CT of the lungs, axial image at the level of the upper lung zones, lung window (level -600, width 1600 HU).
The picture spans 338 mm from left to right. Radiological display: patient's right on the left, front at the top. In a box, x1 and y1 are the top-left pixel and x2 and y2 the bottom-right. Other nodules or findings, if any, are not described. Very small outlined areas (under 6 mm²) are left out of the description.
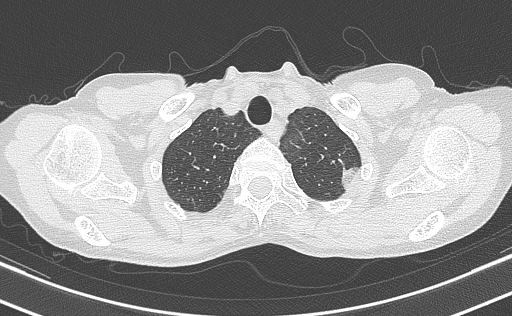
Lesion within the upper left lung, about 19 x 13 mm in this plane. The tumor is larger on the slices below. Location on the image: x1=342 y1=166 x2=361 y2=193.